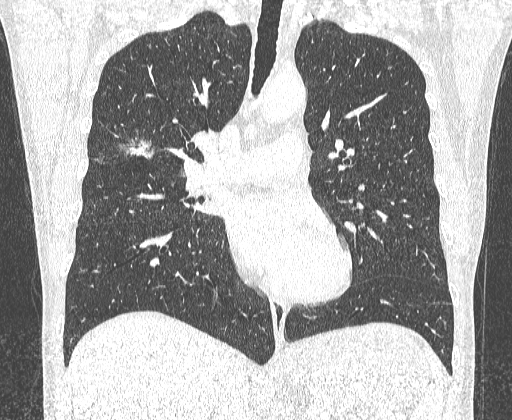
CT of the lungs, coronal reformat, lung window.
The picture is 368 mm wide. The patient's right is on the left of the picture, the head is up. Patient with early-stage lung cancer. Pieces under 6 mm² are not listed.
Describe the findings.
This plane shows a nodule in the right lung, surrounded by aerated lung, about 2.7 x 2.0 cm. This is the known early-stage lung cancer.